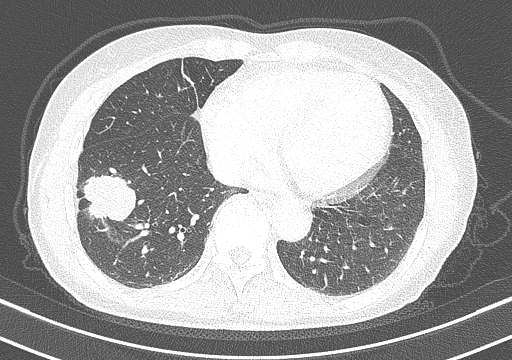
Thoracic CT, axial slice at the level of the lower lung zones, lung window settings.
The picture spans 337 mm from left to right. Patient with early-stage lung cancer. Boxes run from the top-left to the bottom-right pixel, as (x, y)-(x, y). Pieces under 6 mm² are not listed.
- Findings: This slice shows a solid mass in the lower right lung, surrounded by aerated lung, about 37 by 33 mm.
- Position: Its bounding box is (82, 174)-(136, 220).
- Impression: This is the known early-stage lung cancer.